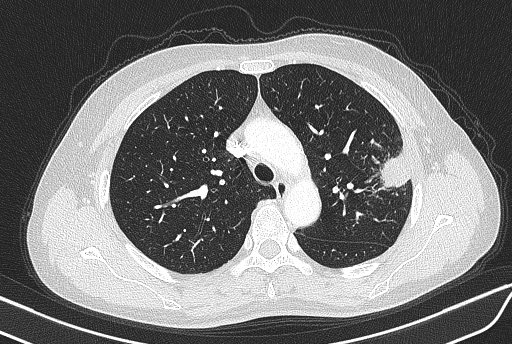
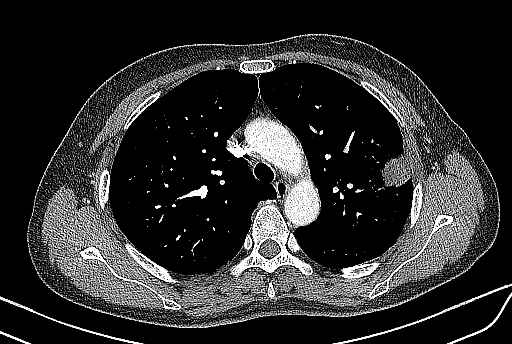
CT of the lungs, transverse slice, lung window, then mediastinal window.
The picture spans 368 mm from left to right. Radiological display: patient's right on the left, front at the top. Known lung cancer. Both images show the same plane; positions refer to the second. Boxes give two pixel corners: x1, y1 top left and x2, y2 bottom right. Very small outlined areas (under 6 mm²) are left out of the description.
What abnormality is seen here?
Lesion within the upper left lung, about 27 x 21 mm in this plane. The tumor is larger on the slices below.
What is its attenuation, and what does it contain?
It has a median density of about 20 HU.
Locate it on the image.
Location on the image: x1=384 y1=155 x2=410 y2=189.